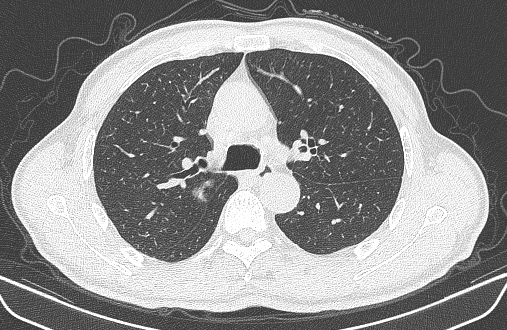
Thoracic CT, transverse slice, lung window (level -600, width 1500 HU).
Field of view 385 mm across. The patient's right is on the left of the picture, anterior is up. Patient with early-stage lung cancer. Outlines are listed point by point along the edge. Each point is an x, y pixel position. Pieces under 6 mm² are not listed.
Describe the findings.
This slice shows a nodule in the right lung, about 2.1 x 1.4 cm. This is the known early-stage lung cancer.
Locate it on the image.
Its edge follows 206,179 208,180 211,179 213,180 214,183 213,185 209,186 205,190 203,194 206,197 204,202 199,202 198,199 195,199 195,195 192,193 192,189 197,188 200,181 205,181.